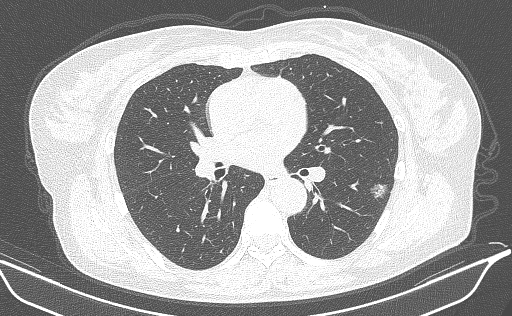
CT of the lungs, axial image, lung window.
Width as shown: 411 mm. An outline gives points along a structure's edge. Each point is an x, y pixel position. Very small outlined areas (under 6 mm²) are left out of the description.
There is a nodule within the mid left lung, with aerated lung around it, measuring about 1.6 x 1.4 cm on this slice. Its edge follows 378,182 386,185 387,187 384,196 381,198 373,196 369,190 373,184. Concerning for primary lung cancer.